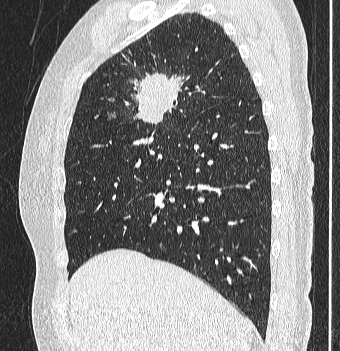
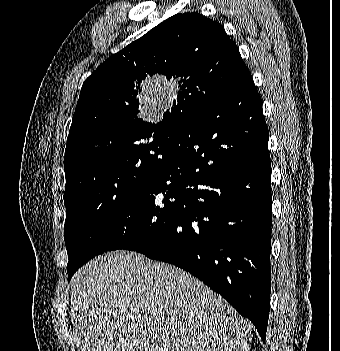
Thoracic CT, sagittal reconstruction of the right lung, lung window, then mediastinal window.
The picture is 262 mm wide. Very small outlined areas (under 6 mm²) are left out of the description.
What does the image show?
There is a solid mass within the right lung, with aerated lung around it, measuring about 42 x 37 mm on this plane. Suspicious for primary lung cancer.
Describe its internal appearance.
It has a median CT number of about 40 HU.